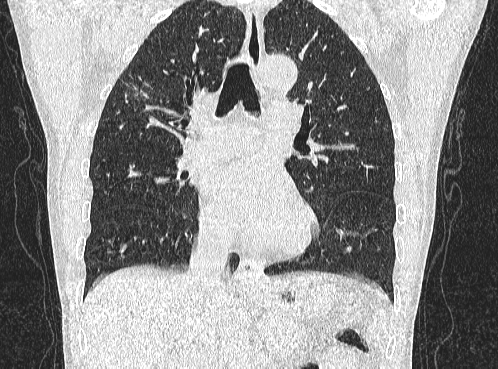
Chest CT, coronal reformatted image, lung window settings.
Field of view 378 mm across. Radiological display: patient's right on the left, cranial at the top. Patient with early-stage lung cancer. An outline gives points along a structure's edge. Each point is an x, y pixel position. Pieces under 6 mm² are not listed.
FINDINGS: Lesion within the right lung, with aerated lung around it, about 13 x 10 mm in this plane. This plane passes near the tumor's edge. Its edge follows 130,83 135,83 135,86 137,88 142,88 143,90 142,94 138,96 131,94.